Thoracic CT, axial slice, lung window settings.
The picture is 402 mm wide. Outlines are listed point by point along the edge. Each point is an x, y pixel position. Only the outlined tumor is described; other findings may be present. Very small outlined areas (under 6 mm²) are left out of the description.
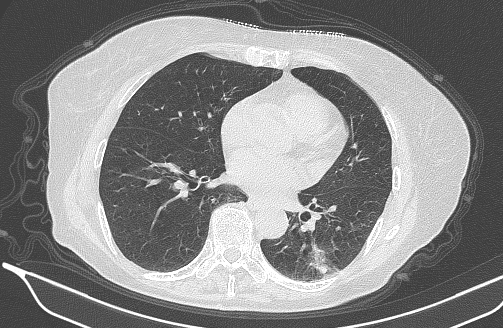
A nodule is seen within the left lung, with aerated lung around it, toward the back; it measures about 22 by 16 mm here. Its outline runs through (314, 247) (316, 247) (318, 249) (321, 248) (324, 251) (323, 256) (329, 264) (327, 269) (324, 272) (322, 272) (320, 270) (314, 270) (308, 261) (310, 258) (309, 254). Suspicious for primary lung cancer.